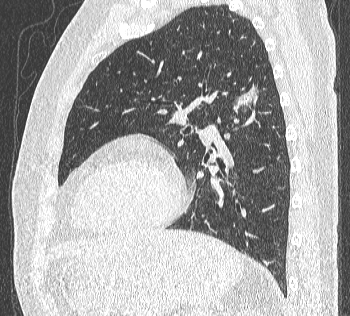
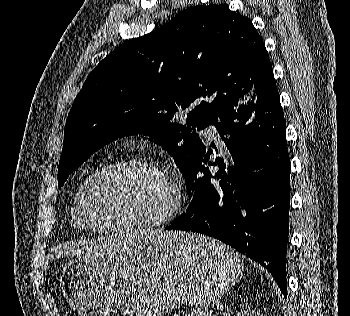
CT of the chest, sagittal reformatted image of the left lung, shown in a lung window and a soft-tissue window.
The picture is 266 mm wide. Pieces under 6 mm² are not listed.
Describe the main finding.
A solid nodule is seen in the left lung, surrounded by aerated lung, posteriorly; it measures about 23 by 13 mm here. Concerning for primary lung cancer.